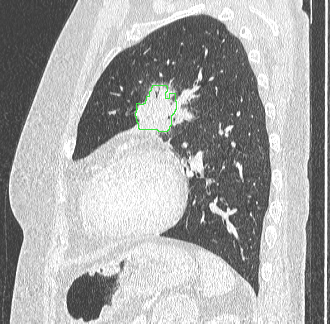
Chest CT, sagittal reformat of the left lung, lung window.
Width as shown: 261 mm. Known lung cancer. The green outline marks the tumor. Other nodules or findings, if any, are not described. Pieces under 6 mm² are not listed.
FINDINGS: This plane shows a solid mass within the left lung, about 40 x 32 mm.
Summary: This is the known lung cancer.